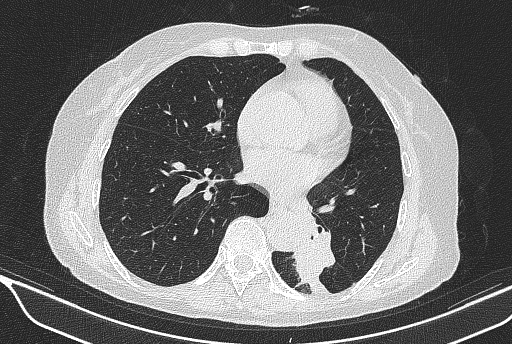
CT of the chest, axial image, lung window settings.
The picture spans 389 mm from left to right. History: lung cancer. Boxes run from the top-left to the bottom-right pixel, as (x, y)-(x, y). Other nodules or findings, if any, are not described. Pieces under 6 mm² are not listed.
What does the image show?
This slice shows a solid mass within the left lung, posteriorly, about 5.7 x 3.2 cm. In keeping with the known lung cancer.
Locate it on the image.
Position: (294, 225)-(334, 298).